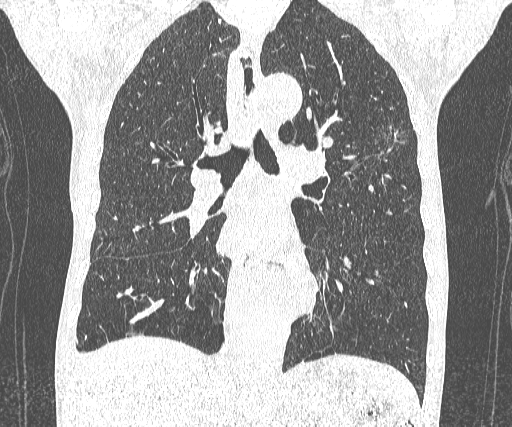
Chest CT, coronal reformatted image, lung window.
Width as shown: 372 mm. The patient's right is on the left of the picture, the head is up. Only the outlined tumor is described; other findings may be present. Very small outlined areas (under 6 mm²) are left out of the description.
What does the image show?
A nodule is seen in the left lung, surrounded by aerated lung; it measures about 33 x 20 mm here. Suspicious for primary lung cancer.